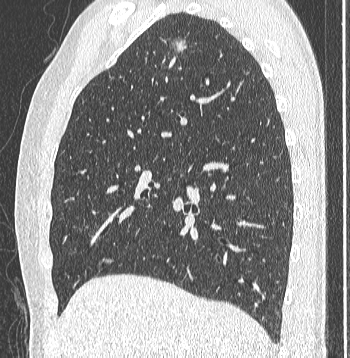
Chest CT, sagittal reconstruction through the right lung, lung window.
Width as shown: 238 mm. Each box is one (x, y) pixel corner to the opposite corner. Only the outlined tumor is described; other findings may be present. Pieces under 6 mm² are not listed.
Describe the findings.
There is a nodule within the upper right lung, with aerated lung around it, measuring about 3.0 x 1.6 cm on this plane. Suspicious for primary lung cancer.
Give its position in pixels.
Position: (160, 37) to (189, 77).